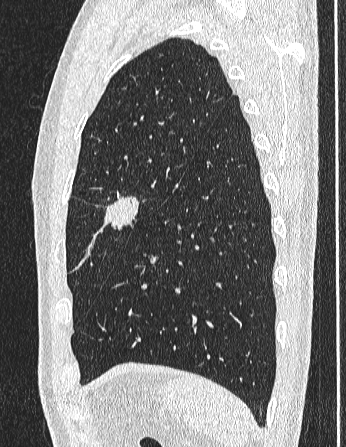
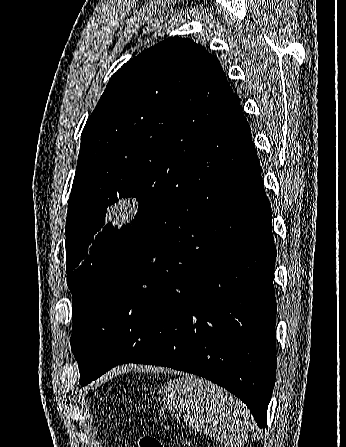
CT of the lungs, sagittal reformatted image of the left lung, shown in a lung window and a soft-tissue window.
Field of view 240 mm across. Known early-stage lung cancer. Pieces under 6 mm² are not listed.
This plane shows a solid lesion in the mid left lung, surrounded by aerated lung, about 28 by 23 mm. It has a median density of about 15 HU. In keeping with the known early-stage lung cancer.